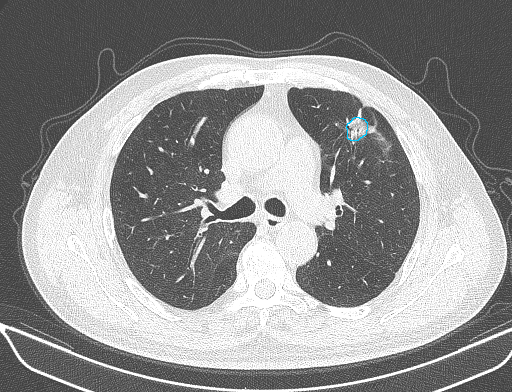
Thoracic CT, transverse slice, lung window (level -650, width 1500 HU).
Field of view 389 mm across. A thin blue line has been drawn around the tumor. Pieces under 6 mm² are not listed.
A solid nodule is seen within the mid left lung, with aerated lung around it, toward the front; it measures about 1.9 x 1.5 cm here. Concerning for primary lung cancer.